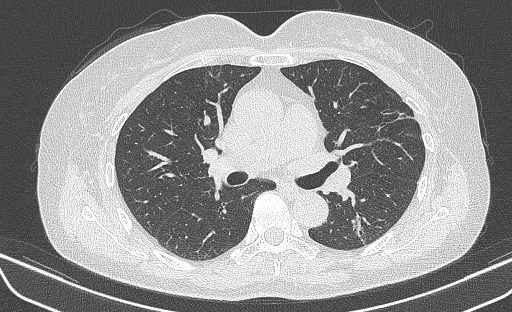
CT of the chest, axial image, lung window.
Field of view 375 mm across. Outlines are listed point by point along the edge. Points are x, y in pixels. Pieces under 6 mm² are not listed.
FINDINGS: There is a nodule in the right lung, surrounded by aerated lung, toward the front, measuring about 10 x 9 mm on this slice. This slice lies near the lower end of the tumor. Outline: (213, 73) (216, 73) (218, 75) (219, 80) (213, 79) (212, 83) (209, 83) (207, 76) (210, 76) (210, 79) (212, 80).